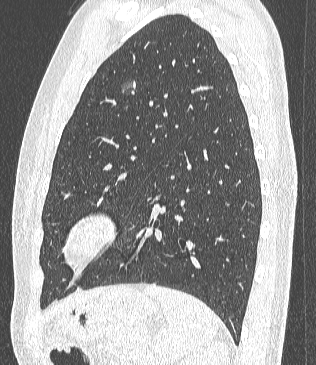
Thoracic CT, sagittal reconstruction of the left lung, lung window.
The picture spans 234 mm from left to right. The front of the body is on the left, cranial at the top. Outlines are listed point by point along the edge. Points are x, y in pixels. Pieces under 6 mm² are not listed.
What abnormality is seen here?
There is a nodule within the upper left lung, with aerated lung around it, measuring about 16 by 12 mm on this plane. Primary lung cancer should be considered.
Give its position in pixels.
Outline: 125,78 135,78 136,81 134,90 130,91 129,94 122,94 121,92 121,85 124,83.